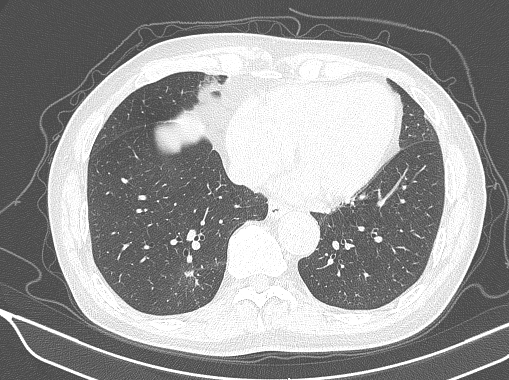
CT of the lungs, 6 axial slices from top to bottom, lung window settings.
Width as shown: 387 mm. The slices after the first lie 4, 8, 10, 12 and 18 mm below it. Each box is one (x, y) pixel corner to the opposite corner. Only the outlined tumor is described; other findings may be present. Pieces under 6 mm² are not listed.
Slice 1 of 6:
This slice shows a nodule within the lower right lung, with aerated lung around it, posteriorly, about 8 x 7 mm. The tumor is larger on the slices below. It lies within (185, 271) to (193, 280).
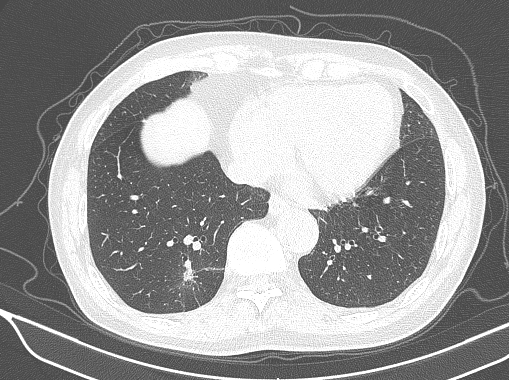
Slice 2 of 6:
The nodule measures about 14 by 11 mm here. This slice lies near the upper end of the tumor. Its bounding box is (183, 267) to (195, 283).
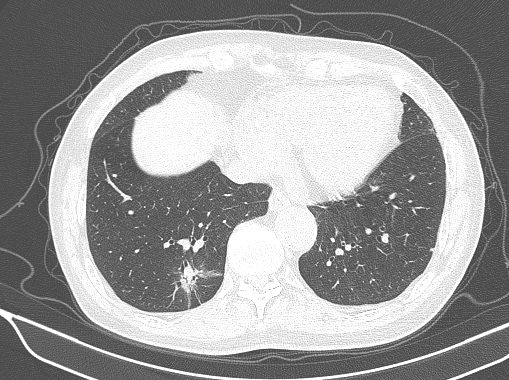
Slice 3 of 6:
At this level it is about 22 x 21 mm. Its bounding box is (180, 266) to (206, 292).
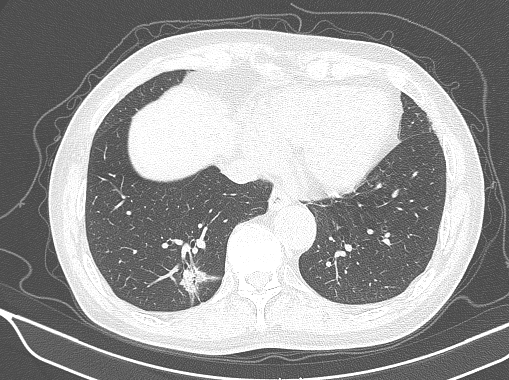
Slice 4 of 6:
The nodule measures about 25 x 21 mm here. Its bounding box is (181, 267) to (207, 296).
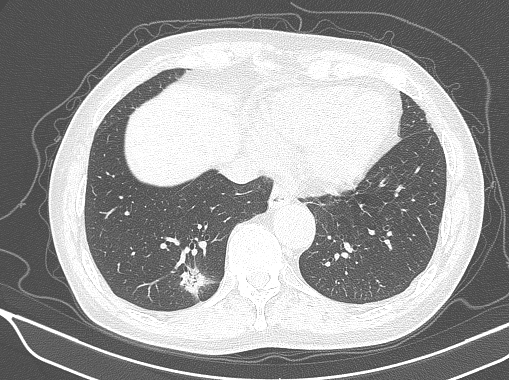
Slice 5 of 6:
The nodule measures about 25 by 22 mm here. Position: (180, 266) to (207, 297).
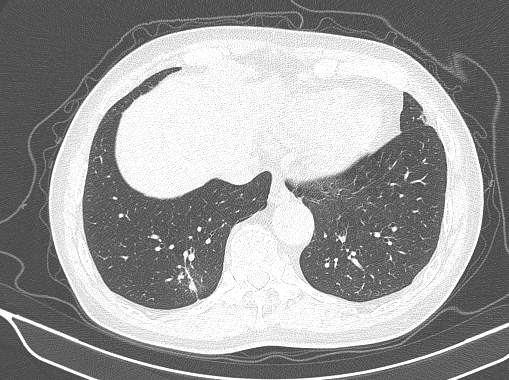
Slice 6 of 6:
The nodule measures about 12 by 9 mm here. The tumor is larger on the slices above. Location on the image: (188, 276) to (198, 290).
IMPRESSION: The nodule measures 25 by 22 mm at its widest and spans 19 mm craniocaudally. Suspicious for primary lung cancer.